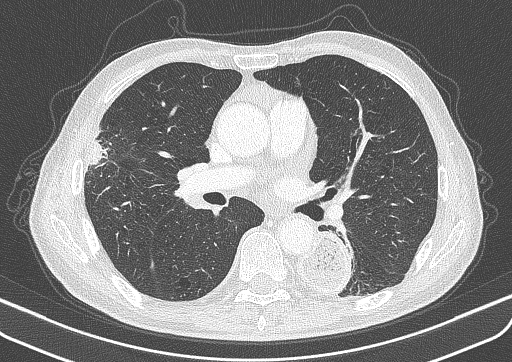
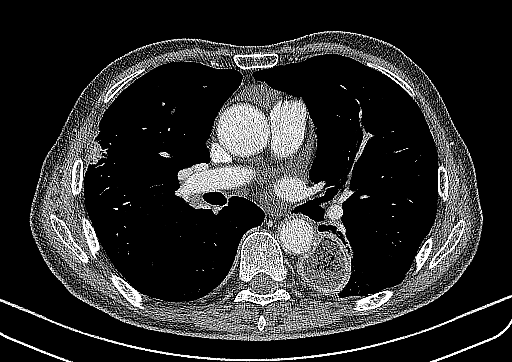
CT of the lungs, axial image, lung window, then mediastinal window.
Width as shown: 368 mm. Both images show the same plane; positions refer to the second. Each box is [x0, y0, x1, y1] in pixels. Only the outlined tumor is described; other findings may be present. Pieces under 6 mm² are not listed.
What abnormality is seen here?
This slice shows a lesion in the mid right lung, about 17 by 14 mm. This slice lies near the lower end of the tumor.
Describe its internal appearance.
It has a median CT number of about 55 HU.
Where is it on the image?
Its bounding box is [90, 144, 110, 164].